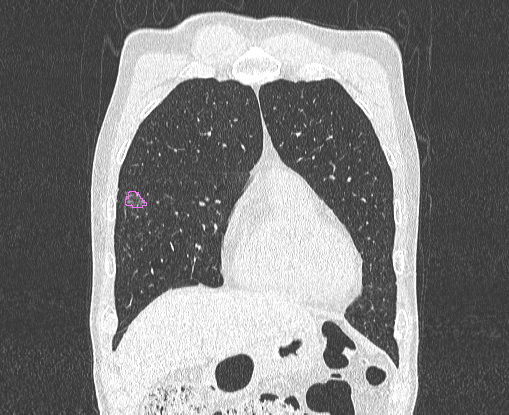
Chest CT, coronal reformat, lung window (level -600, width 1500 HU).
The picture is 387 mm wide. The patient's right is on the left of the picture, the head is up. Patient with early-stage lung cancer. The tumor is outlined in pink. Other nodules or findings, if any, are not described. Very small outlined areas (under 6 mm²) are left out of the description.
Findings: Nodule within the mid right lung, with aerated lung around it, about 16 by 12 mm in this plane.
IMPRESSION: This is the known early-stage lung cancer.